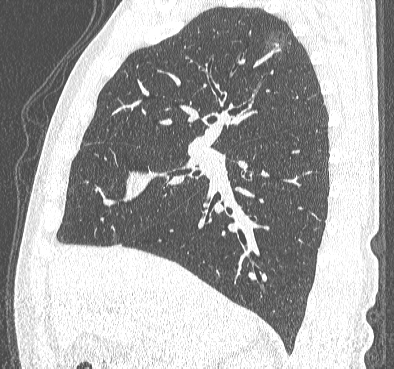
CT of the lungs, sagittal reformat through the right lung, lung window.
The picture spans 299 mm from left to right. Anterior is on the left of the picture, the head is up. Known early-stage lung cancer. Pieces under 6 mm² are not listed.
- Findings: This plane shows a nodule within the upper right lung, with aerated lung around it, posteriorly, about 2.1 x 1.8 cm.
- Impression: In keeping with the known early-stage lung cancer.